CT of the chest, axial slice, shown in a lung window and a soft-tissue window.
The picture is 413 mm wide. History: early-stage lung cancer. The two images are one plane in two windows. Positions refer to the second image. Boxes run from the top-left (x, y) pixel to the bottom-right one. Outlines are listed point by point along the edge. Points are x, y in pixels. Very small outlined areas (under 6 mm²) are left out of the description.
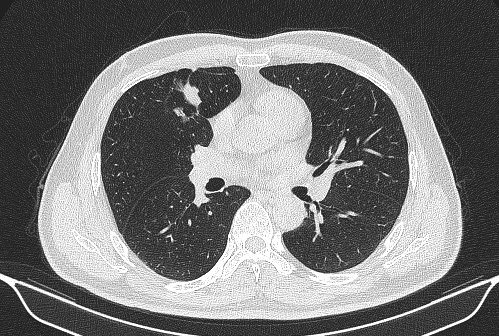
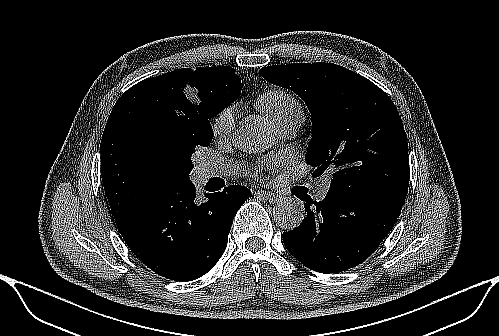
FINDINGS: Two separate areas of tumor are outlined on this slice. The tumor lies in the mid right lung, surrounded by aerated lung, anteriorly. Part 1 measures about 22 x 15 mm. Part 2 measures about 8 by 1 mm. Part 1. Outline: 186,84 192,87 193,86 196,87 198,91 197,94 201,102 200,105 194,107 188,104 181,91 184,85. Part 2. Position: (182, 107) to (182, 115).
IMPRESSION: In keeping with the known early-stage lung cancer.